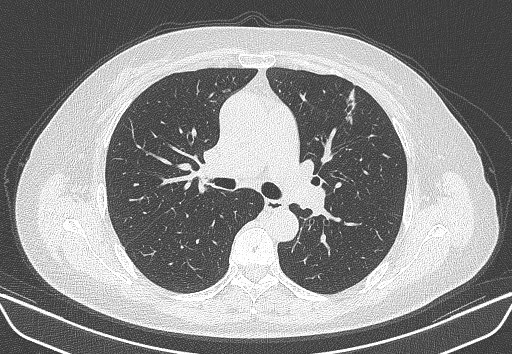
CT of the chest, series of 6 axial images, cranial to caudal, lung window settings.
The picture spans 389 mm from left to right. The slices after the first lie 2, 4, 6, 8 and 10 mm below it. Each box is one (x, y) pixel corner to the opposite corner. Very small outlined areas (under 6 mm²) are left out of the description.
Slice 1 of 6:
A nodule is seen in the mid left lung, surrounded by aerated lung, anteriorly; it measures about 16 x 11 mm here.
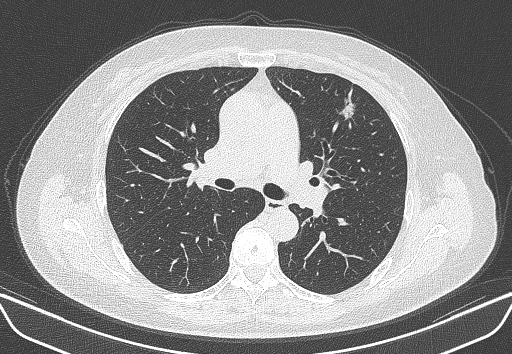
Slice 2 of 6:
At this level it is about 17 x 14 mm.
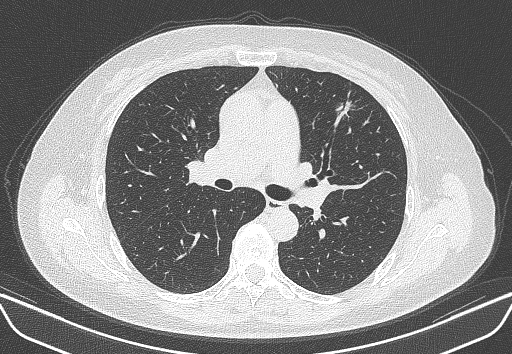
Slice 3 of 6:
At this level it is about 16 by 16 mm.
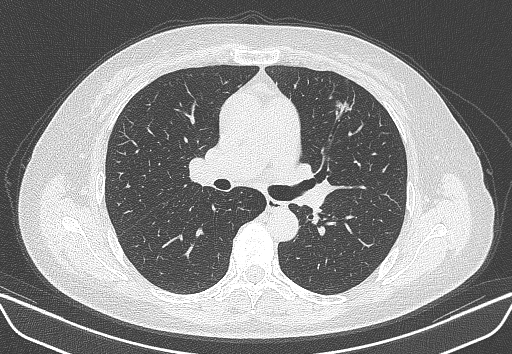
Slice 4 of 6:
It measures about 16 x 15 mm on this slice.
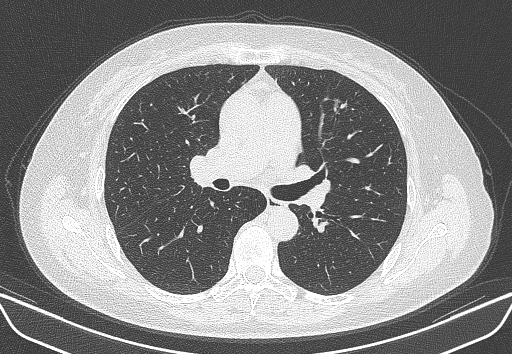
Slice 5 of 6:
At this level it is about 14 x 12 mm. It lies within (333, 100) to (349, 114).
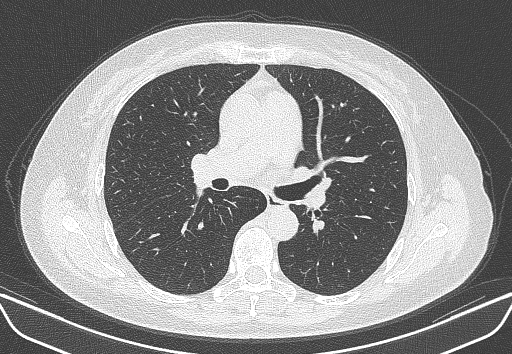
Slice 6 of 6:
The nodule measures about 11 by 8 mm here. It lies within (333, 101) to (346, 110).
Impression: Nodule measuring 16 x 16 mm on its widest slice and 14 mm from top to bottom, volume about 1.5 mL. Concerning for primary lung cancer.